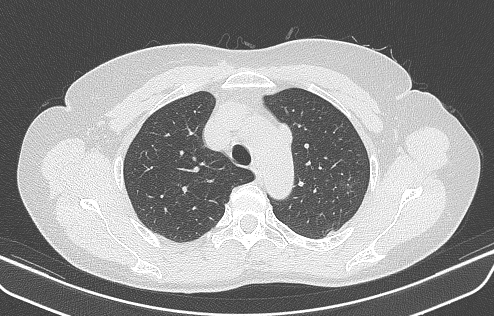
Thoracic CT, axial image, lung window.
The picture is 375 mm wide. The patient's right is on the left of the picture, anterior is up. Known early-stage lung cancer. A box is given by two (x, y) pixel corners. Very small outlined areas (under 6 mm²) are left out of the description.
Description: There is a nodule within the upper left lung, with aerated lung around it, measuring about 15 x 14 mm on this slice. Position: (338, 179)-(355, 195).
IMPRESSION: In keeping with the known early-stage lung cancer.